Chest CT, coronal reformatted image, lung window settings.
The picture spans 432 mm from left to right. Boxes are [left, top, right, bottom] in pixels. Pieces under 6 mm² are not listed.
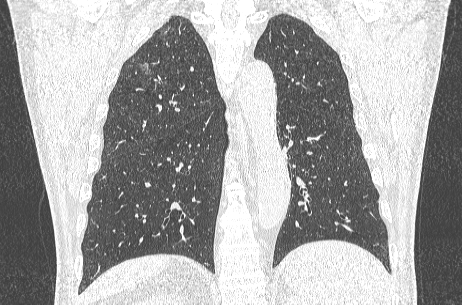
- Findings: There is a nodule in the upper right lung, surrounded by aerated lung, measuring about 17 by 11 mm on this plane.
- Position: [138, 60, 152, 76].
- Impression: Primary lung cancer should be considered.